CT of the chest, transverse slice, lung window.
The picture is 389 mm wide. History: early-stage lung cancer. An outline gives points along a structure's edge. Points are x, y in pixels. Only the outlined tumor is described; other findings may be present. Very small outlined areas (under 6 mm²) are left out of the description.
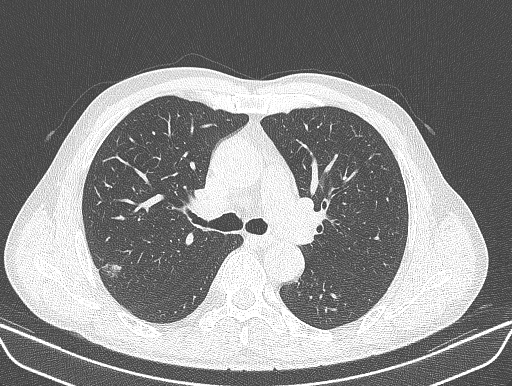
A nodule is seen within the right lung, with aerated lung around it, posteriorly; it measures about 16 by 13 mm here. Its outline runs through 107,261 110,261 120,266 121,269 117,275 113,277 109,276 101,268 101,266. This is the known early-stage lung cancer.